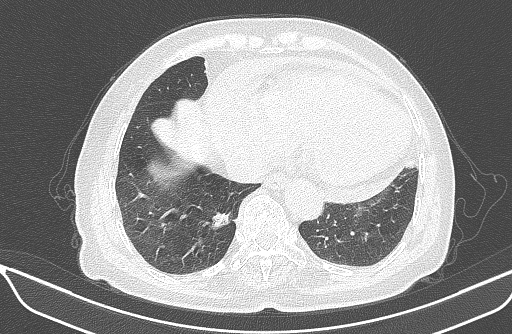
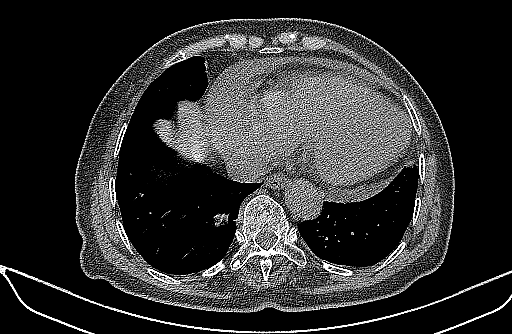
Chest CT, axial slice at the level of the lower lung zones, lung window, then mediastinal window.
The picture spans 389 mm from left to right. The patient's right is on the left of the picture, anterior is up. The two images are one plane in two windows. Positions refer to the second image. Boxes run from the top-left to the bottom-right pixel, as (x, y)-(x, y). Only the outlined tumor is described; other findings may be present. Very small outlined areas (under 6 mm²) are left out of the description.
{"findings": "There is a nodule in the lower right lung, posteriorly, measuring about 14 by 12 mm on this slice.", "position": "Its bounding box is (213, 212)-(227, 227).", "impression": "Suspicious for primary lung cancer."}